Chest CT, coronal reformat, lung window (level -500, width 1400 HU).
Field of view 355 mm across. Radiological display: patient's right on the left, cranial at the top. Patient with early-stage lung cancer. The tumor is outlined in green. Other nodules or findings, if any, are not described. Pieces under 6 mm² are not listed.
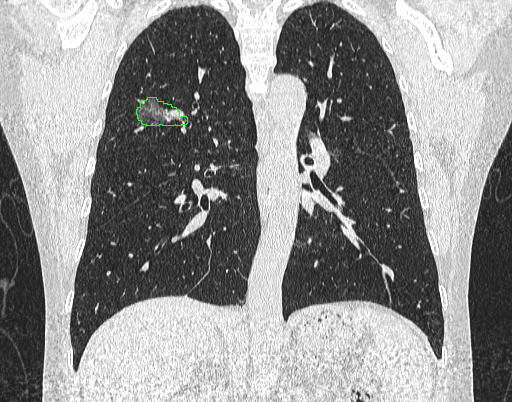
A mass is seen within the right lung, with aerated lung around it; it measures about 36 by 20 mm here. In keeping with the known early-stage lung cancer.